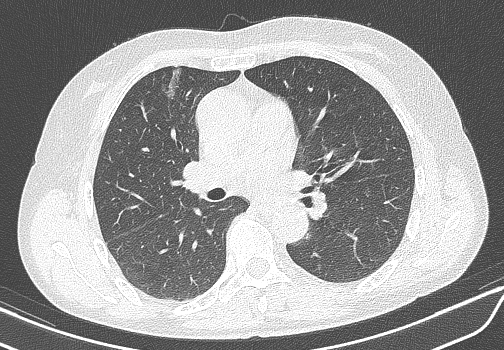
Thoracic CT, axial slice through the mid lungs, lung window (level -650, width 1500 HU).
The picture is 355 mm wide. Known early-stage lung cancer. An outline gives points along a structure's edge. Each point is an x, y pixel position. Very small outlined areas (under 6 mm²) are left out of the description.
Findings: Nodule in the mid right lung, surrounded by aerated lung, toward the front, about 22 by 11 mm in this plane. Its edge follows 176,69 180,70 180,74 177,78 178,86 175,91 175,95 166,96 163,92 164,85 168,85 170,83 169,78 172,76 172,73.
Impression: In keeping with the known early-stage lung cancer.